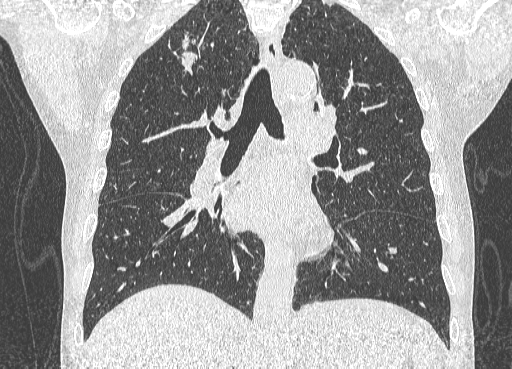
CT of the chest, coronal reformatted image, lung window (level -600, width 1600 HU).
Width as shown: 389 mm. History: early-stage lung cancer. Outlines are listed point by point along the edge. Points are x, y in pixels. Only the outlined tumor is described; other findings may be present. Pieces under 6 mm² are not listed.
{"findings": "A solid nodule is seen in the upper right lung, surrounded by aerated lung; it measures about 2.4 x 1.7 cm here.", "position": "Its outline runs through 187,37 191,37 194,39 196,44 201,46 201,50 199,51 199,57 197,61 194,61 187,67 184,67 179,60 179,57 184,50 184,47 181,44 184,41 184,39.", "impression": "This is the known early-stage lung cancer."}